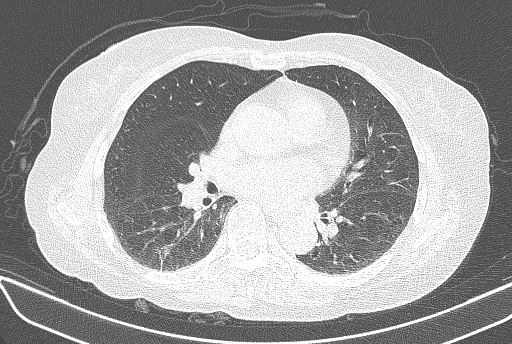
Chest CT, 5 axial slices from top to bottom, lung window settings.
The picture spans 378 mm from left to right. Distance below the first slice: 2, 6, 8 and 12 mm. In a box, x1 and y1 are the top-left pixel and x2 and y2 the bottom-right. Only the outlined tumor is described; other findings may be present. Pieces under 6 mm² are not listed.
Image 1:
There is a nodule within the mid right lung, with aerated lung around it, toward the back, measuring about 7 x 5 mm on this slice. The tumor is larger on the slices below. Position: x1=159 y1=248 x2=167 y2=254.
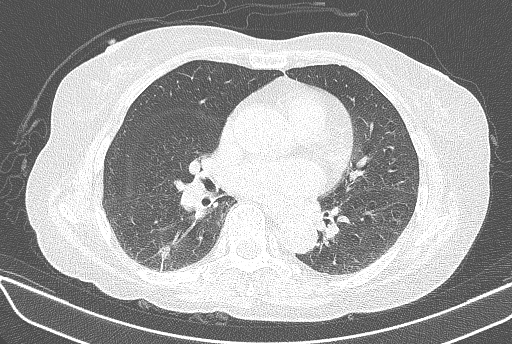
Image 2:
It measures about 11 by 10 mm on this slice. It lies within x1=158 y1=245 x2=172 y2=257.
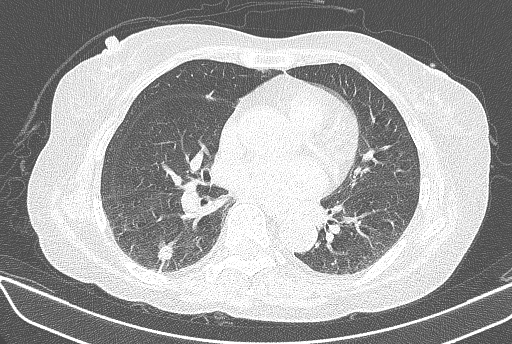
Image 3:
A solid nodule is seen within the right lung, with aerated lung around it, posteriorly; it measures about 1.3 x 1.2 cm here. Location on the image: x1=157 y1=245 x2=172 y2=261.
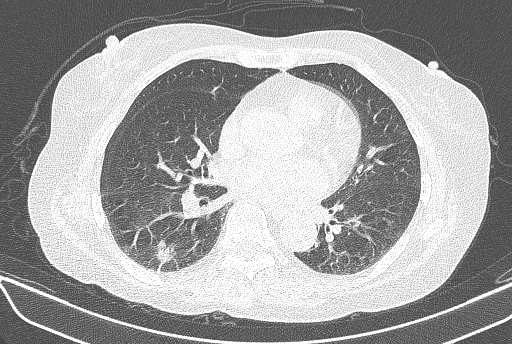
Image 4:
The solid nodule measures about 1.1 x 1.1 cm here. Location on the image: x1=158 y1=247 x2=171 y2=260.
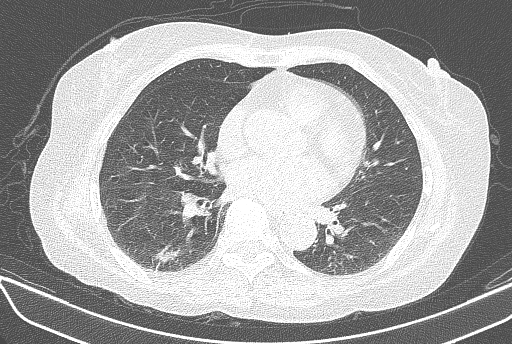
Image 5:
There is a nodule in the right lung, posteriorly, measuring about 9 by 5 mm on this slice. This slice lies near the lower end of the tumor. Its bounding box is x1=160 y1=253 x2=171 y2=260.
IMPRESSION: The solid nodule measures 13 by 12 mm at its widest and spans 13 mm craniocaudally. Primary lung cancer should be considered.